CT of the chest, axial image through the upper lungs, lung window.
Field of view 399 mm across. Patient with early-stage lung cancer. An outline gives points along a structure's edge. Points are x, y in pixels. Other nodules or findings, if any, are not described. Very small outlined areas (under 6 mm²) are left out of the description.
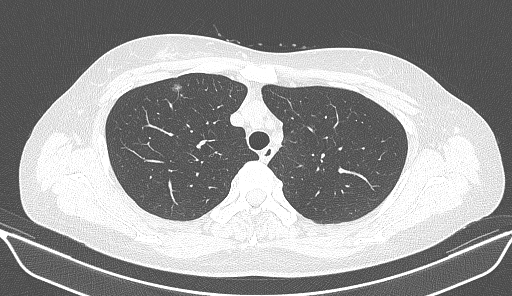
This slice shows a nodule within the upper right lung, with aerated lung around it, toward the front, about 11 by 8 mm. Its outline runs through 175,84 178,84 181,86 182,88 181,95 179,95 173,90 172,87. In keeping with the known early-stage lung cancer.